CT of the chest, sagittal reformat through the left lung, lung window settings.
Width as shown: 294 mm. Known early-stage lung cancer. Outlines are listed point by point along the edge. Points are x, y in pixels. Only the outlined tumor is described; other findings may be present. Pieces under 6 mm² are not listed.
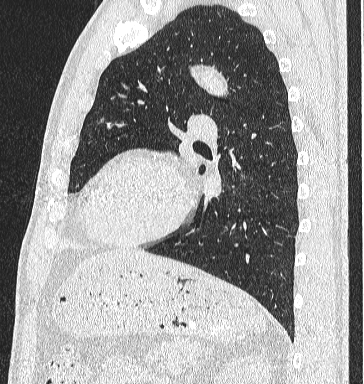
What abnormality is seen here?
There is a nodule in the left lung, surrounded by aerated lung, toward the front, measuring about 12 x 7 mm on this plane. This is the known early-stage lung cancer.
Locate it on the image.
Its edge follows 99,119 110,119 111,123 110,124 99,124 97,123 97,120.